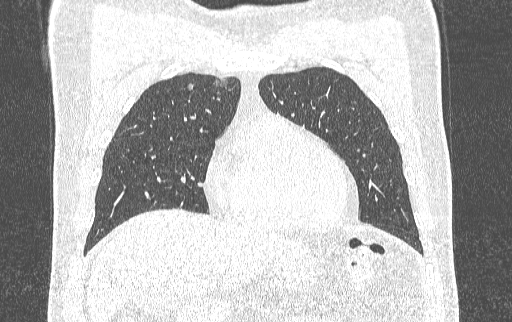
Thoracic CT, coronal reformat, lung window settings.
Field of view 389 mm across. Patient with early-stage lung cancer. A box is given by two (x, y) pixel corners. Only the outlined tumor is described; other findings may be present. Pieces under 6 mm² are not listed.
There is a nodule within the upper right lung, measuring about 12 x 12 mm on this plane. It lies within (214, 76)-(228, 89). In keeping with the known early-stage lung cancer.